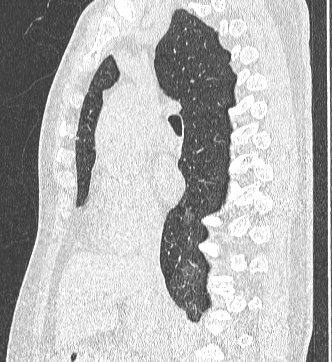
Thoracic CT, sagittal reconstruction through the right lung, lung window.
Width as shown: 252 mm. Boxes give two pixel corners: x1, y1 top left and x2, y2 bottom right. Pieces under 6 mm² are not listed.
FINDINGS: This plane shows a nodule within the lower right lung, about 12 by 6 mm. Location on the image: x1=184 y1=209 x2=192 y2=223.
IMPRESSION: Concerning for primary lung cancer.